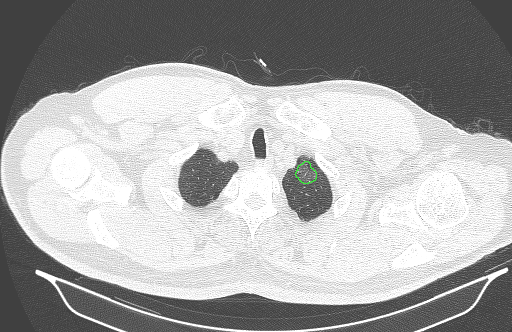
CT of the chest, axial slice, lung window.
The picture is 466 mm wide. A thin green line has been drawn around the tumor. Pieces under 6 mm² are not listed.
On this image: Nodule in the upper left lung, surrounded by aerated lung, about 1.9 x 1.9 cm in this plane.
Impression: Suspicious for primary lung cancer.